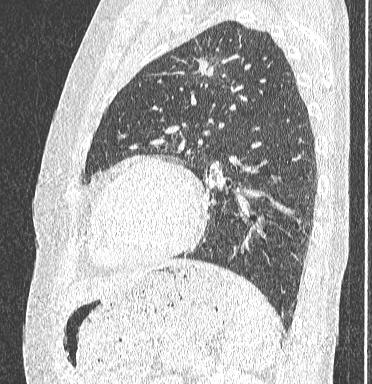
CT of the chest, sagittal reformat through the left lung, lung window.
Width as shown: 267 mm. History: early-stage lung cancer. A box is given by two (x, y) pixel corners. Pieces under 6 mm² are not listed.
Findings: This plane shows a solid nodule in the upper left lung, surrounded by aerated lung, about 19 by 17 mm. Position: (195, 57)-(219, 77).
Impression: This is the known early-stage lung cancer.